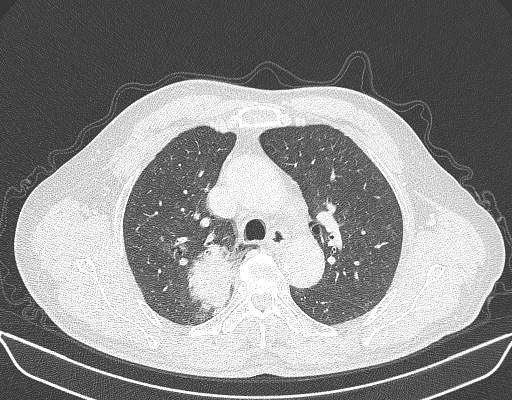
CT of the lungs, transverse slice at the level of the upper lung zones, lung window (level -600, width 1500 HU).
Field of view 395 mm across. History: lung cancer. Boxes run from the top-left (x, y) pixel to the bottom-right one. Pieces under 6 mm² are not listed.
Description: Solid mass in the upper right lung, toward the back, about 5.1 x 4.1 cm in this plane. Its bounding box is (187, 245) to (233, 308).
Impression: This is the known lung cancer.